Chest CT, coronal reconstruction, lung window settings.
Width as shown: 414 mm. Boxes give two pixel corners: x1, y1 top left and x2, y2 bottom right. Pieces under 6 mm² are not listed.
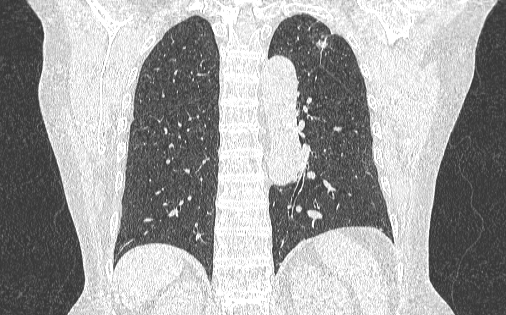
{"findings": "Nodule in the upper left lung, surrounded by aerated lung, about 21 x 15 mm in this plane.", "position": "x1=310 y1=27 x2=330 y2=48.", "impression": "Suspicious for primary lung cancer."}